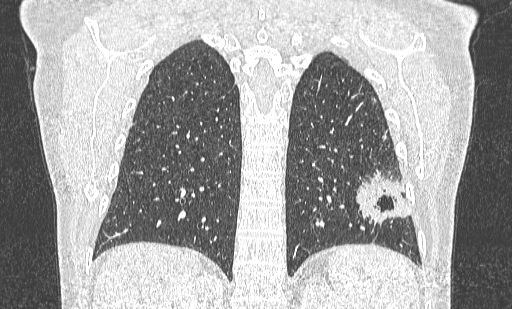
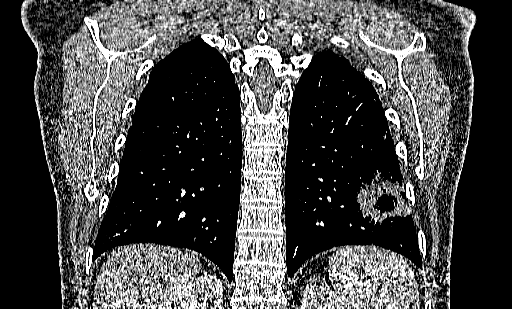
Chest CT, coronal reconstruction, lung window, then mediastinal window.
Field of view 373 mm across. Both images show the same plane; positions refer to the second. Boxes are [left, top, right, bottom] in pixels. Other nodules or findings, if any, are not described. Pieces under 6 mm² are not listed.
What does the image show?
There is a mass within the lower left lung, measuring about 43 x 40 mm on this plane. Concerning for primary lung cancer.
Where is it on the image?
Position: [356, 174, 409, 225].